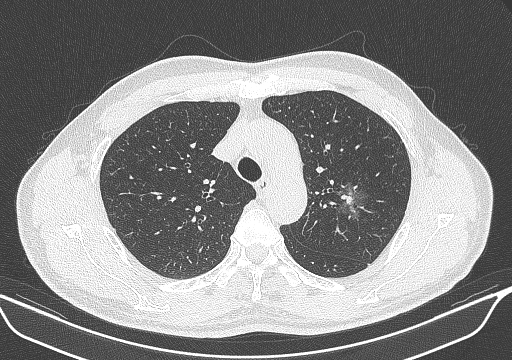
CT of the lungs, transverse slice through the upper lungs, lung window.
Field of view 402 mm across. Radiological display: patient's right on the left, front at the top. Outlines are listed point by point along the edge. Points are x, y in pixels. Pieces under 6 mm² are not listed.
FINDINGS: This slice shows a mass in the upper left lung, surrounded by aerated lung, about 30 by 28 mm. Its outline runs through 343,183 348,183 359,192 368,195 368,199 361,206 361,216 359,217 357,214 355,218 349,216 345,217 345,212 343,210 342,215 340,215 340,211 343,210 340,209 342,198 336,193.
Impression: Primary lung cancer should be considered.